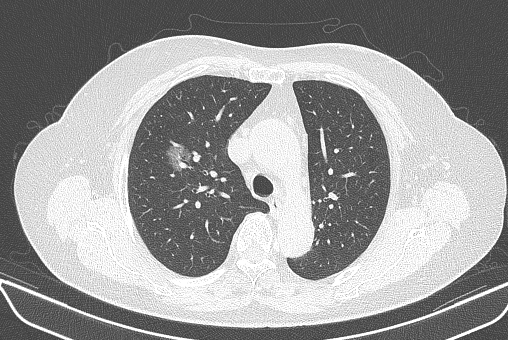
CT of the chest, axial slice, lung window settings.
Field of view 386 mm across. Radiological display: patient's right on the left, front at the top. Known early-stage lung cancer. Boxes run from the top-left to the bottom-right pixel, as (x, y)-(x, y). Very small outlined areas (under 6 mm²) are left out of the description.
Findings: Nodule in the upper right lung, surrounded by aerated lung, about 24 x 20 mm in this plane. Its bounding box is (167, 143)-(194, 172).
Conclusion: This is the known early-stage lung cancer.